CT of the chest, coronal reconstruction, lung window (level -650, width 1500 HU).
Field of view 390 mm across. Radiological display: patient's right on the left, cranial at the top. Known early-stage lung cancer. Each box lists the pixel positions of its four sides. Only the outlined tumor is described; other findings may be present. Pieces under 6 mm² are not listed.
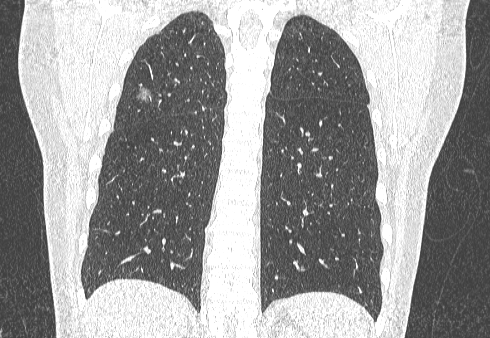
- Findings: A nodule is seen in the right lung, surrounded by aerated lung; it measures about 1.4 x 1.2 cm here.
- Position: It lies within left=137, top=86, right=150, bottom=102.
- Impression: This is the known early-stage lung cancer.